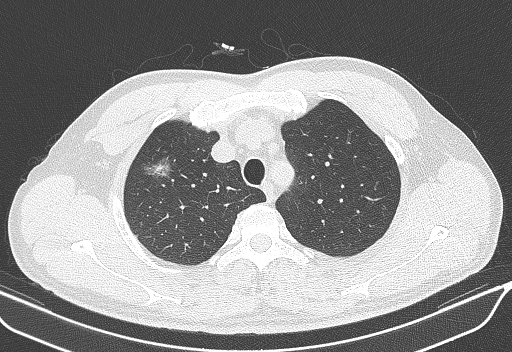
CT of the chest, axial slice, lung window (level -600, width 1500 HU).
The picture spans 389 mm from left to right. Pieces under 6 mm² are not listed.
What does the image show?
Nodule in the upper right lung, surrounded by aerated lung, about 21 by 14 mm in this plane. Suspicious for primary lung cancer.